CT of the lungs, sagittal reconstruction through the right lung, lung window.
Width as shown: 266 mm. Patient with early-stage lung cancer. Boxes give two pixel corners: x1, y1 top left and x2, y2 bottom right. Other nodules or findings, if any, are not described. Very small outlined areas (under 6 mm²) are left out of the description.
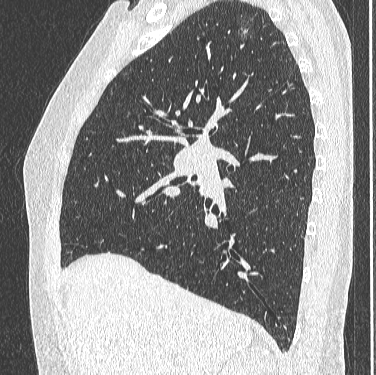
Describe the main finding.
This plane shows a nodule within the upper right lung, with aerated lung around it, about 1.5 x 1.5 cm. In keeping with the known early-stage lung cancer.
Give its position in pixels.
Location on the image: x1=236 y1=23 x2=251 y2=40.